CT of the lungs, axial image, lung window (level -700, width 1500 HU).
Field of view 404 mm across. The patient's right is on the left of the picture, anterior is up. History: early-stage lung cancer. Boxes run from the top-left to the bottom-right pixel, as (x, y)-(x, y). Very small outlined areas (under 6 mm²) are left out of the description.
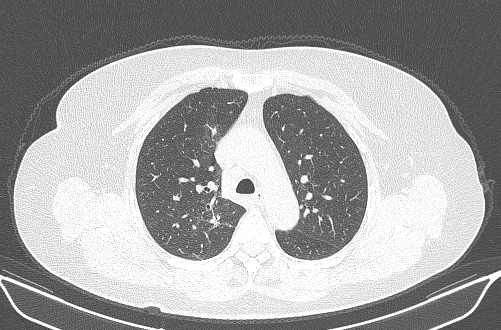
Lesion within the right lung, posteriorly, about 5 by 5 mm in this plane. This slice lies near the lower end of the tumor. Its bounding box is (215, 222)-(220, 226).